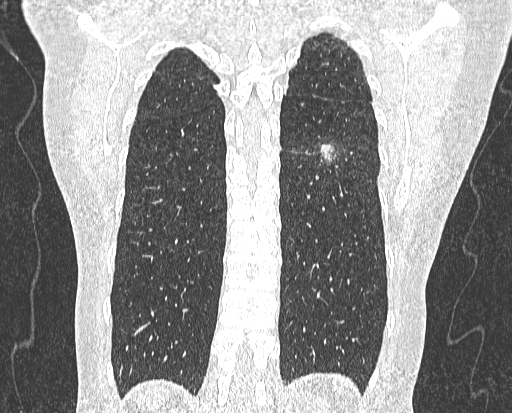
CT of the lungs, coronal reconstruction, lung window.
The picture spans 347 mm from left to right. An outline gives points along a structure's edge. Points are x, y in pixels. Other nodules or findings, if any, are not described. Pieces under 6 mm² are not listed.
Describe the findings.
There is a nodule in the mid left lung, surrounded by aerated lung, measuring about 14 x 10 mm on this plane. This plane passes near the tumor's edge.
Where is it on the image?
Its outline runs through 323,143 333,143 334,145 333,154 329,156 327,161 323,160.